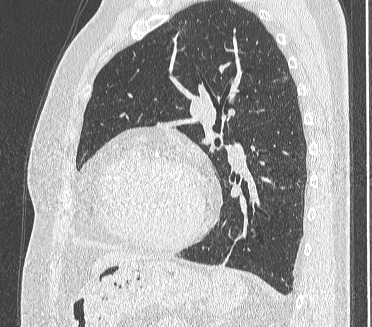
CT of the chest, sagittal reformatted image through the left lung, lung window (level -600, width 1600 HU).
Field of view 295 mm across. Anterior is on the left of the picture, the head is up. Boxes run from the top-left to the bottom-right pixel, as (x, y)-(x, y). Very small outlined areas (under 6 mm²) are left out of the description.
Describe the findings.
Two separate areas of tumor are outlined on this plane. The tumor lies in the upper left lung, surrounded by aerated lung. Part 1 measures about 19 x 17 mm. Part 2 measures about 8 by 6 mm. Suspicious for primary lung cancer.
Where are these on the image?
Part 1. Its bounding box is (172, 21)-(191, 42). Part 2. It lies within (192, 30)-(198, 38).